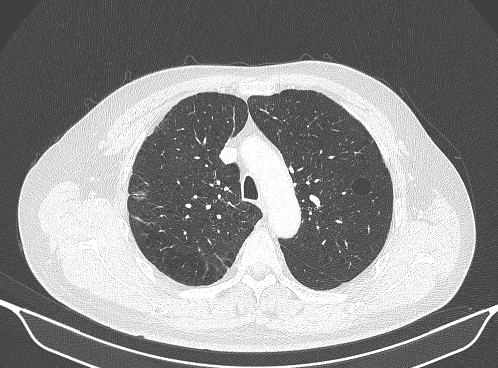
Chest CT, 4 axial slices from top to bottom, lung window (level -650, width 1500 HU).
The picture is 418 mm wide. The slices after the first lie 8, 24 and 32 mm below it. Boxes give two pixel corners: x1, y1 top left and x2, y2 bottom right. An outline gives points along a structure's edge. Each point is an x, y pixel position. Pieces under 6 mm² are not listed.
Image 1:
Lesion in the upper right lung, surrounded by aerated lung, about 12 x 10 mm in this plane. This slice lies near the upper end of the tumor. It lies within x1=134 y1=191 x2=147 y2=200.
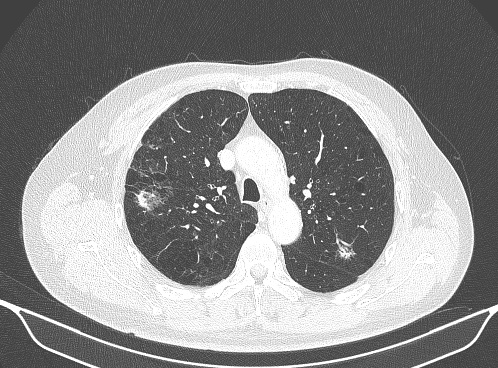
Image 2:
The outlined tumor is cut in two separate parts on this slice. The tumor lies within the upper right lung, with aerated lung around it. Part 1 measures about 42 x 37 mm. Part 2 measures about 4 x 4 mm. Part 1. Its bounding box is x1=132 y1=164 x2=176 y2=207. Part 2. Its bounding box is x1=149 y1=151 x2=153 y2=154.
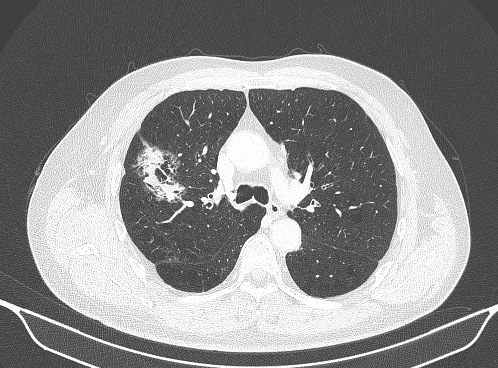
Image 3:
A mass is seen in the right lung, surrounded by aerated lung; it measures about 5.7 x 4.8 cm here.
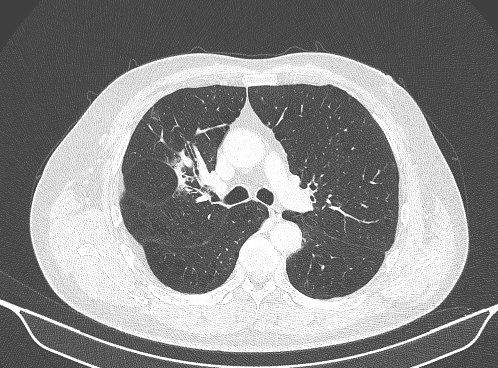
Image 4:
Two separate areas of tumor are outlined on this slice. The tumor lies in the mid right lung, surrounded by aerated lung. Part 1 measures about 36 by 15 mm. Part 2 measures about 10 x 8 mm. This slice lies near the lower end of the tumor. Part 1. Location on the image: x1=171 y1=154 x2=190 y2=195. Part 2. Its edge follows 164,154 165,162 163,160 157,160 155,158 160,158.
IMPRESSION: The mass measures 57 by 48 mm at its widest and spans 39 mm craniocaudally. Concerning for primary lung cancer.